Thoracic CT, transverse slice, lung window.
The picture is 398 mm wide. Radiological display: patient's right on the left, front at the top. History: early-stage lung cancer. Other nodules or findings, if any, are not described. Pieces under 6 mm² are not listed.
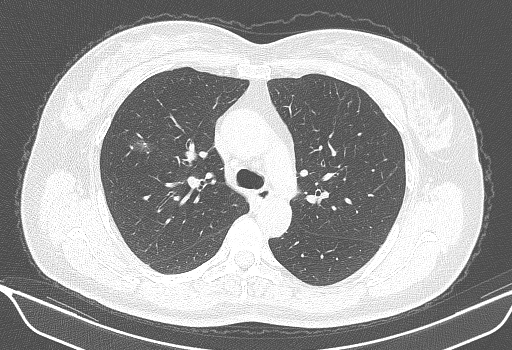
- Findings: There is a nodule in the right lung, surrounded by aerated lung, measuring about 2.0 x 1.3 cm on this slice.
- Impression: In keeping with the known early-stage lung cancer.